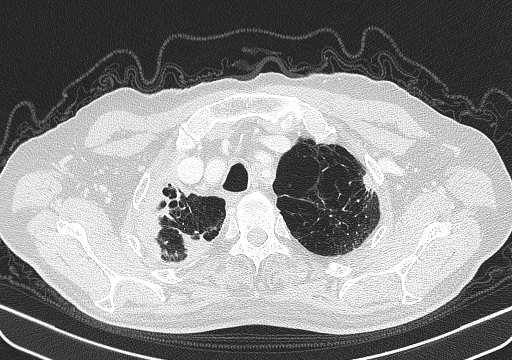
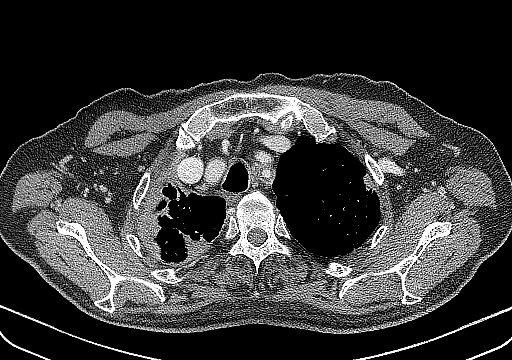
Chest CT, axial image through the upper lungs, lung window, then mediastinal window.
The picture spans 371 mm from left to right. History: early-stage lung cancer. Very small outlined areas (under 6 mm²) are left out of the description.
Findings: This slice shows a solid nodule in the upper left lung, about 18 x 11 mm.
Conclusion: In keeping with the known early-stage lung cancer.